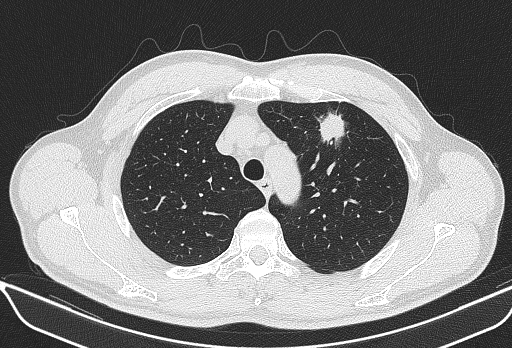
CT of the chest, transverse slice, lung window (level -500, width 1400 HU).
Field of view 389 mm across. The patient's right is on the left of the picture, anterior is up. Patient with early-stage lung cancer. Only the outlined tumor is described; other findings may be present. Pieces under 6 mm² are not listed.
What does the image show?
This slice shows a nodule within the upper left lung, with aerated lung around it, anteriorly, about 28 x 24 mm. In keeping with the known early-stage lung cancer.